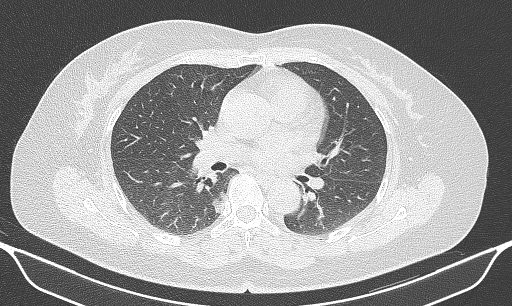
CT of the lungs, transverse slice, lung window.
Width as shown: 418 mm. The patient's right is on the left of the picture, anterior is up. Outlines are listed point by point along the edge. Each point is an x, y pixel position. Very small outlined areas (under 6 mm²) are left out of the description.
- Findings: This slice shows a solid nodule within the mid right lung, posteriorly, about 1.8 x 1.2 cm.
- Position: 221,193 225,194 226,197 224,203 225,205 224,210 223,212 219,213 217,212 213,206 214,205 212,201.
- Impression: Concerning for primary lung cancer.